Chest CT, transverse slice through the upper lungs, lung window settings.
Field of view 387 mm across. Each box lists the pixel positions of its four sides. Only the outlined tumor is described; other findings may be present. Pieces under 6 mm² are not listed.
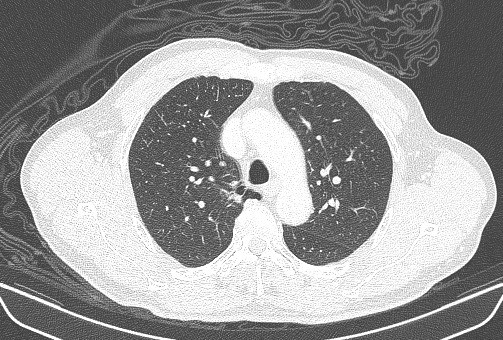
Solid nodule within the upper right lung, about 14 x 10 mm in this plane. Position: left=227, top=191, right=243, bottom=203. Concerning for primary lung cancer.